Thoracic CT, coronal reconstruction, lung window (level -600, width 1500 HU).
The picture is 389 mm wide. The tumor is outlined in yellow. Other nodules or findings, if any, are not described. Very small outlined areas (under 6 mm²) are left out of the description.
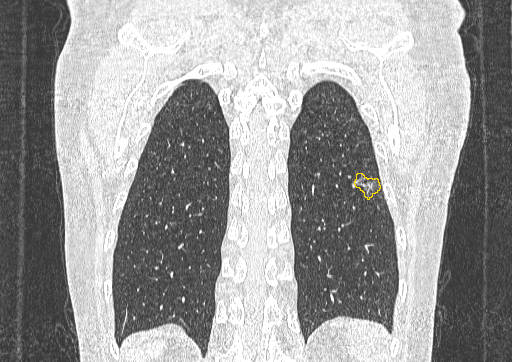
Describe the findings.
Pure ground-glass nodule in the mid left lung, surrounded by aerated lung, about 20 by 17 mm in this plane. Concerning for primary lung cancer.